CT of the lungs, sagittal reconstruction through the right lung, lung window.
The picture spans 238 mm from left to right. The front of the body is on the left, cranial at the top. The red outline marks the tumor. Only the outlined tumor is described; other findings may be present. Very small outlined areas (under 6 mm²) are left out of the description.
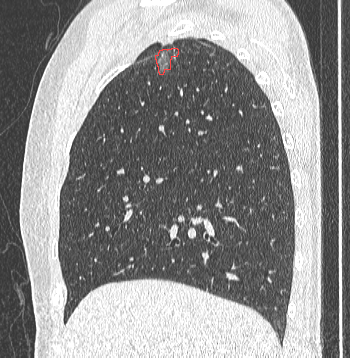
There is a nodule in the upper right lung, surrounded by aerated lung, measuring about 2.0 x 1.3 cm on this plane. This plane passes near the tumor's edge.